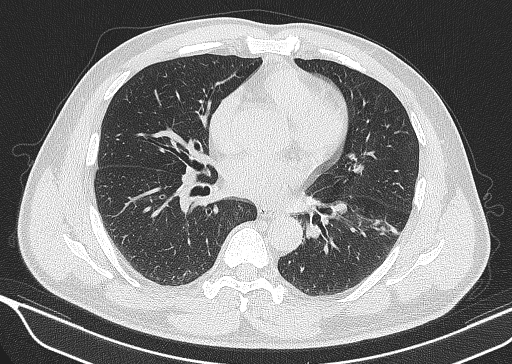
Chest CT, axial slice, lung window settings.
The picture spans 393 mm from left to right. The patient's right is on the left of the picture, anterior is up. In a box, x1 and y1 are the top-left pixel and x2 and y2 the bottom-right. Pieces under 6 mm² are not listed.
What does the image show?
Nodule in the left lung, surrounded by aerated lung, posteriorly, about 14 x 9 mm in this plane. Suspicious for primary lung cancer.
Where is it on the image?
Its bounding box is x1=374 y1=220 x2=387 y2=235.